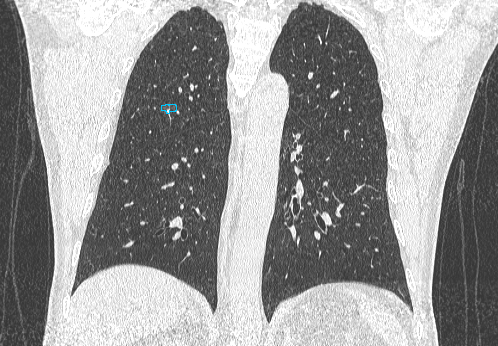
Thoracic CT, coronal reconstruction, lung window settings.
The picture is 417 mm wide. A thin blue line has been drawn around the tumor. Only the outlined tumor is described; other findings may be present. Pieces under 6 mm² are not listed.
{"findings": "There is a nodule within the right lung, with aerated lung around it, measuring about 12 by 7 mm on this plane. This plane passes near the tumor's edge."}